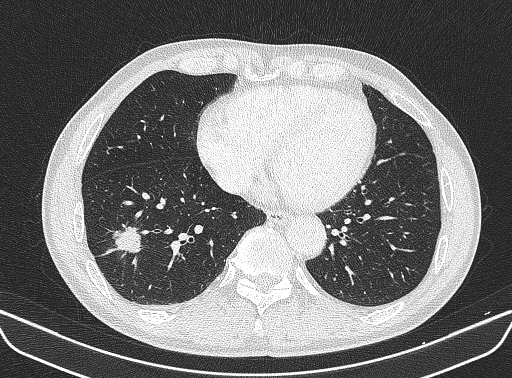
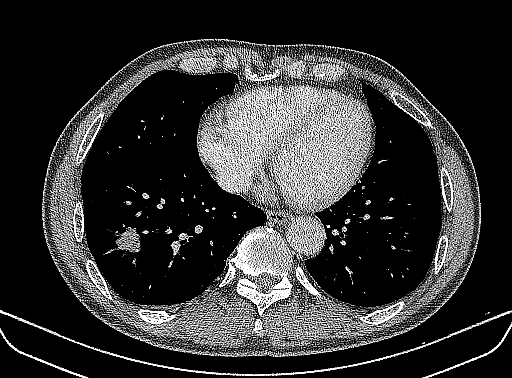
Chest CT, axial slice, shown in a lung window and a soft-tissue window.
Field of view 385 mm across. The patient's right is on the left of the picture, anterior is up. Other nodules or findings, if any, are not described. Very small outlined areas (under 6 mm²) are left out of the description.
Description: Solid nodule within the lower right lung, with aerated lung around it, toward the back, about 2.5 x 2.2 cm in this plane. It has a median density of about 30 HU.
Summary: Primary lung cancer should be considered.